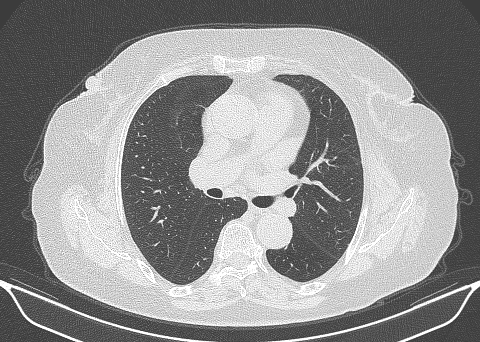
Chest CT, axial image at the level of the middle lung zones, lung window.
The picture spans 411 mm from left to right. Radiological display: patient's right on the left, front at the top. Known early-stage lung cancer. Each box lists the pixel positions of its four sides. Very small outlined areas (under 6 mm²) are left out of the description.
On this image: This slice shows a nodule in the mid left lung, surrounded by aerated lung, toward the back, about 6 by 6 mm. This slice lies near the lower end of the tumor. Its bounding box is left=332, top=224, right=337, bottom=229.